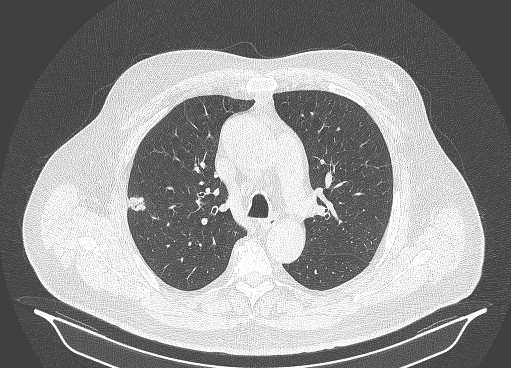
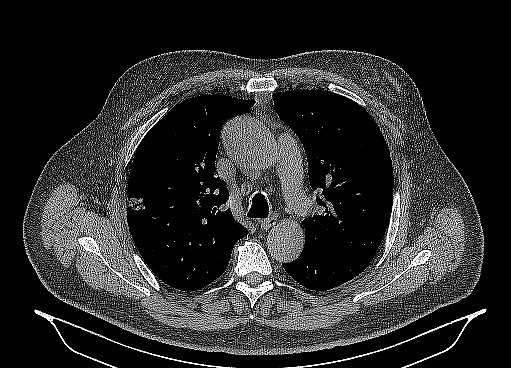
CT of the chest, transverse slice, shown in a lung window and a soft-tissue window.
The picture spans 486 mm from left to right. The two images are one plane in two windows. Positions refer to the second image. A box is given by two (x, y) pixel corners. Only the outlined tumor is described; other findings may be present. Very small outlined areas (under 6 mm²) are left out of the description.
On this image: A solid nodule is seen within the right lung; it measures about 1.9 x 1.7 cm here. Location on the image: (128, 196)-(145, 211).
Summary: Suspicious for primary lung cancer.